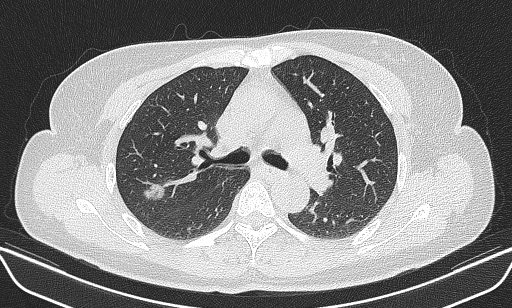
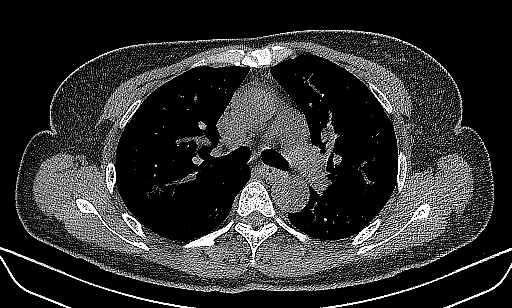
CT of the chest, axial image through the mid lungs, shown in a lung window and a soft-tissue window.
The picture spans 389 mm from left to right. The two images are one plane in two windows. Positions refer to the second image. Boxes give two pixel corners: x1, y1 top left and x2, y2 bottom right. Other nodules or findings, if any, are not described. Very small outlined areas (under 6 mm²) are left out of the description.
FINDINGS: A nodule is seen in the mid right lung, surrounded by aerated lung, toward the back; it measures about 17 x 14 mm here. Location on the image: x1=144 y1=183 x2=165 y2=200.
IMPRESSION: Suspicious for primary lung cancer.